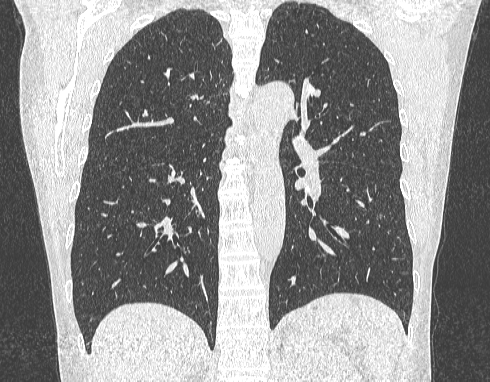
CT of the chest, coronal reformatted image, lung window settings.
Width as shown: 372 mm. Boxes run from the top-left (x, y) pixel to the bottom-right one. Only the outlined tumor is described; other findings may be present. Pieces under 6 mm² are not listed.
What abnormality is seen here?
There is a nodule within the left lung, with aerated lung around it, measuring about 7 x 6 mm on this plane. Only the margin of the tumor lies in this plane.
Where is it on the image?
Position: (377, 213) to (384, 219).